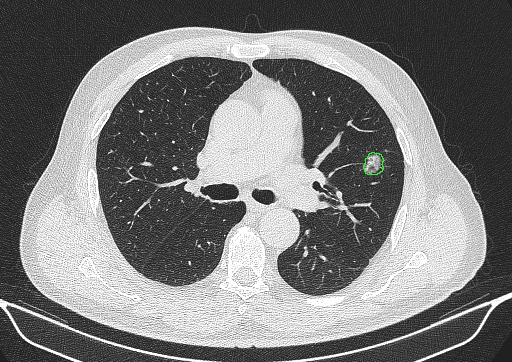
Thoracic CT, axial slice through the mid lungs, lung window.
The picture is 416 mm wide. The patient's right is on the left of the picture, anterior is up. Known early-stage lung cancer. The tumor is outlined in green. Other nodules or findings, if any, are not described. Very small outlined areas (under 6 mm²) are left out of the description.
- Findings: Solid nodule within the mid left lung, with aerated lung around it, about 19 by 16 mm in this plane.
- Impression: In keeping with the known early-stage lung cancer.